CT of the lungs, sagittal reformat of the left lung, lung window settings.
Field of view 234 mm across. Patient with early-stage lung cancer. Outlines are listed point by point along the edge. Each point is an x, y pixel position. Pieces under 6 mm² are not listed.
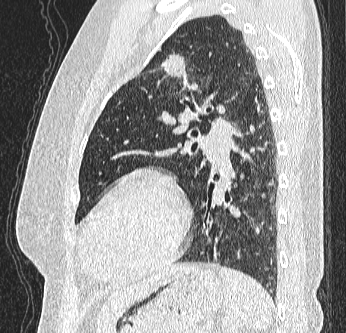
On this image: A solid nodule is seen within the upper left lung, with aerated lung around it; it measures about 22 x 17 mm here. Its outline runs through 170,52 181,52 184,56 187,65 186,80 177,80 175,77 171,77 166,69 163,69 162,64.
IMPRESSION: This is the known early-stage lung cancer.